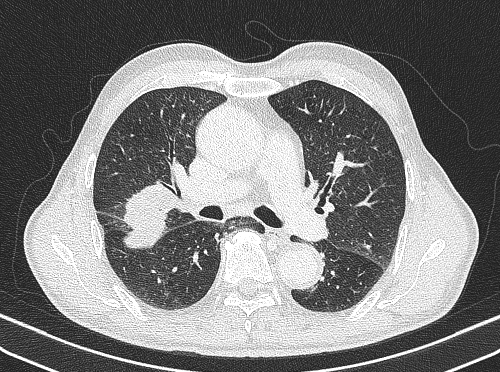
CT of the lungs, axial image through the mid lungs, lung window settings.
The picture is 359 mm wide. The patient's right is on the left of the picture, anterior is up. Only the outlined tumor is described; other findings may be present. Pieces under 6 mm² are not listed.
A solid mass is seen in the mid right lung, surrounded by aerated lung; it measures about 5.5 x 3.8 cm here. Concerning for primary lung cancer.